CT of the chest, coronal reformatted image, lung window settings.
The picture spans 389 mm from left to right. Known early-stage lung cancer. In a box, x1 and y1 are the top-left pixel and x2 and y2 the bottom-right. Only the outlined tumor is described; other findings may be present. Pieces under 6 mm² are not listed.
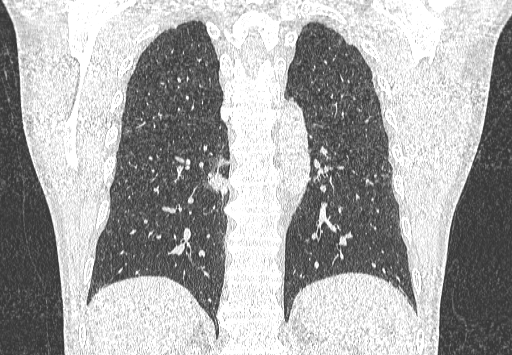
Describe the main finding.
This plane shows a nodule within the mid right lung, about 24 by 19 mm. In keeping with the known early-stage lung cancer.
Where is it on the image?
Its bounding box is x1=205 y1=168 x2=228 y2=195.